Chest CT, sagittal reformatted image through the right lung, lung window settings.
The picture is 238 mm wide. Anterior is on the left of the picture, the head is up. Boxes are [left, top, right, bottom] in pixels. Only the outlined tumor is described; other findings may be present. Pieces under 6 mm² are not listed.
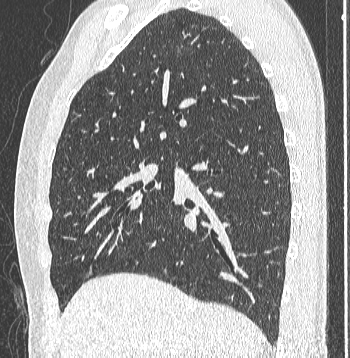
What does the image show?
A nodule is seen within the upper right lung, with aerated lung around it; it measures about 6 by 4 mm here. Only the margin of the tumor lies in this plane.
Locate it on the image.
It lies within [177, 45, 182, 52].